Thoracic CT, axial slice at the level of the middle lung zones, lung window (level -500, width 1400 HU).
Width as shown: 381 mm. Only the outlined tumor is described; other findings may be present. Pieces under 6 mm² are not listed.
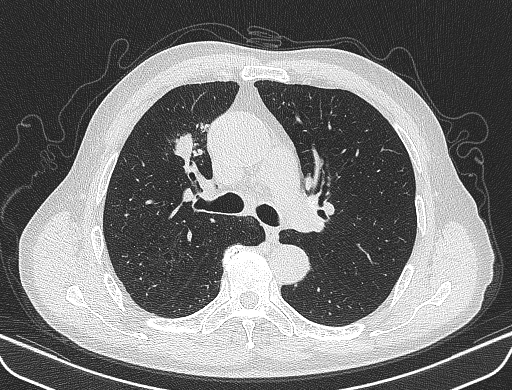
{"findings": "There is a lesion in the mid right lung, surrounded by aerated lung, toward the front, measuring about 22 x 20 mm on this slice. This slice lies near the upper end of the tumor."}